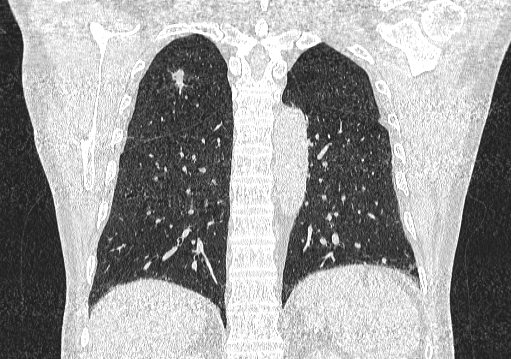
CT of the lungs, coronal reformat, lung window settings.
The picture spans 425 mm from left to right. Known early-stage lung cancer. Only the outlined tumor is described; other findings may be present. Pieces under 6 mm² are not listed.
This plane shows a solid nodule within the upper right lung, with aerated lung around it, about 18 by 12 mm. In keeping with the known early-stage lung cancer.